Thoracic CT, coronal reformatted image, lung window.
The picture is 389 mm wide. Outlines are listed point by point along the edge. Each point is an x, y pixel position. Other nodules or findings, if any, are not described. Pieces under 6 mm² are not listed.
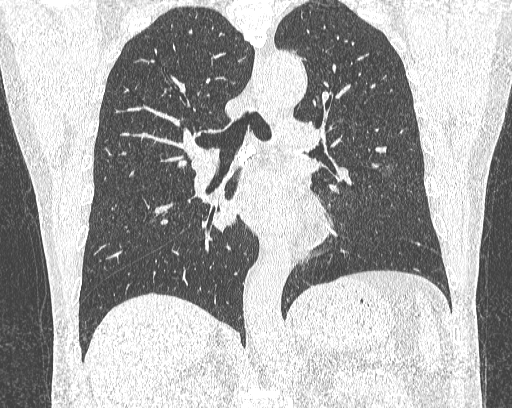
On this image: Nodule within the mid left lung, with aerated lung around it, about 1.1 x 1.0 cm in this plane. Its edge follows 387,165 394,168 393,173 390,173 388,177 386,177 381,171 382,167.
IMPRESSION: Primary lung cancer should be considered.